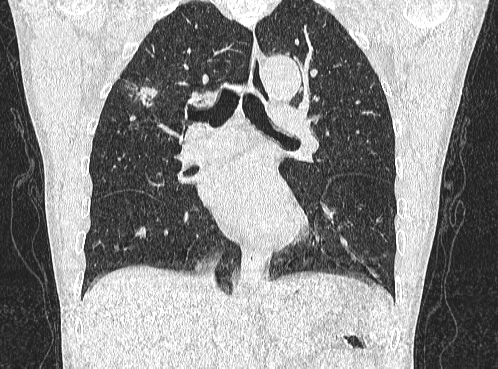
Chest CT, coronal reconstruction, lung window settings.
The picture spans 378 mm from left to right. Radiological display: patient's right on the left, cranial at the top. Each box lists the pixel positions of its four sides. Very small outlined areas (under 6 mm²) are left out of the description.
- Findings: There is a lesion within the right lung, with aerated lung around it, measuring about 25 by 16 mm on this plane.
- Position: It lies within left=127, top=83, right=158, bottom=102.
- Impression: Suspicious for primary lung cancer.